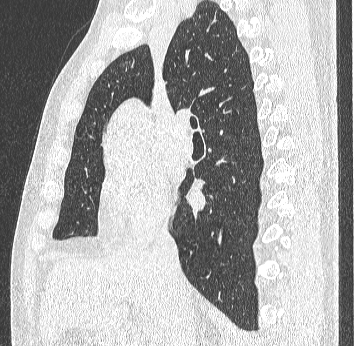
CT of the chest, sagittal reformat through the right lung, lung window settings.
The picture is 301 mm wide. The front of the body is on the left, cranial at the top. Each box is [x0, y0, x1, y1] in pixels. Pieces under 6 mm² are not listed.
On this image: This plane shows a nodule in the upper right lung, anteriorly, about 1.4 x 1.2 cm. Position: [120, 59, 135, 72].
Summary: Primary lung cancer should be considered.